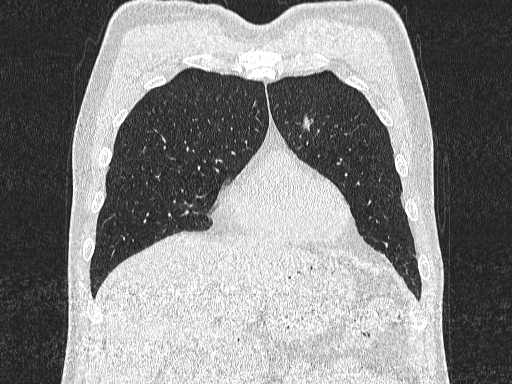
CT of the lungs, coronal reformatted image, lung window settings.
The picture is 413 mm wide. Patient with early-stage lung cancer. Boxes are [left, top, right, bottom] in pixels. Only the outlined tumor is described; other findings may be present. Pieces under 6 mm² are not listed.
On this image: This plane shows a nodule within the left lung, with aerated lung around it, about 1.4 x 1.2 cm. It lies within [301, 117, 315, 132].
IMPRESSION: This is the known early-stage lung cancer.